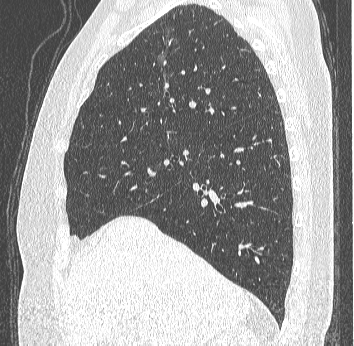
CT of the lungs, sagittal reformatted image of the right lung, lung window (level -650, width 1500 HU).
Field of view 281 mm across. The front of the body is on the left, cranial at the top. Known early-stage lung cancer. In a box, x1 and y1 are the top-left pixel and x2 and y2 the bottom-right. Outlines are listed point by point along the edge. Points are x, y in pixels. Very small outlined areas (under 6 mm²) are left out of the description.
The outlined tumor is cut in three separate parts on this plane. The tumor lies in the upper right lung, surrounded by aerated lung. Part 1 measures about 3.8 x 1.7 cm. Part 2 measures about 5 x 4 mm. Part 3 measures about 6 x 3 mm. Part 1. Its edge follows 160,48 168,49 171,57 175,58 176,62 173,63 169,67 169,76 166,78 164,85 162,83 160,84 159,87 160,92 158,94 157,92 158,88 157,73 158,71 156,70 156,57 159,56. Part 2. Position: x1=153 y1=77 x2=156 y2=82. Part 3. Its bounding box is x1=164 y1=88 x2=167 y2=94. In keeping with the known early-stage lung cancer.